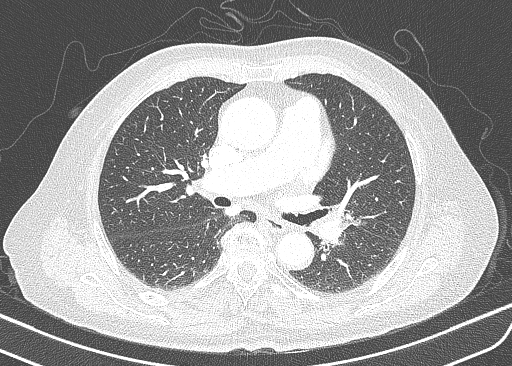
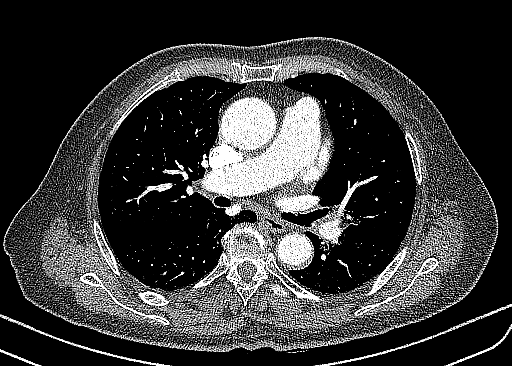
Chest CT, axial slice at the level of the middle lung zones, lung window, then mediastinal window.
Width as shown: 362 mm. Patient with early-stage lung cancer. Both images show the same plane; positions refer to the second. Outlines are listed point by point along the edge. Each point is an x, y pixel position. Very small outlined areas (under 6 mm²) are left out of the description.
A nodule is seen within the mid left lung; it measures about 18 x 12 mm here. Outline: 349,213 351,213 354,217 356,217 357,215 360,215 361,218 367,217 367,220 362,221 361,225 357,227 353,227 350,224 345,224 343,220 347,217. This is the known early-stage lung cancer.